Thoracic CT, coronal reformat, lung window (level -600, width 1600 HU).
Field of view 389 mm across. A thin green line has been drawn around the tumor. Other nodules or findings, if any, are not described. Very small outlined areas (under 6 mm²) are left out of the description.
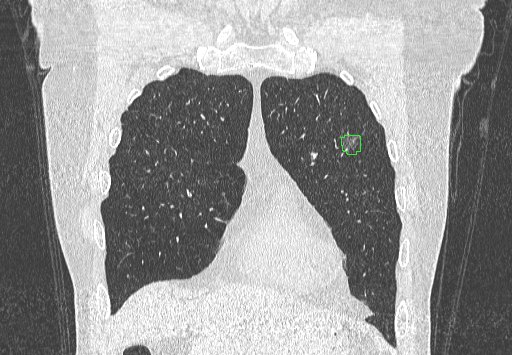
Findings: This plane shows a pure ground-glass nodule within the mid left lung, with aerated lung around it, about 17 by 16 mm.
IMPRESSION: Concerning for primary lung cancer.